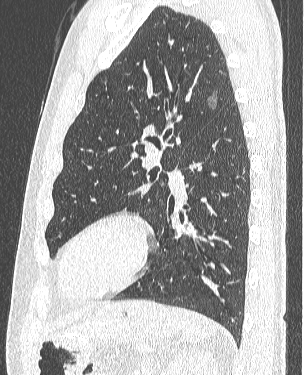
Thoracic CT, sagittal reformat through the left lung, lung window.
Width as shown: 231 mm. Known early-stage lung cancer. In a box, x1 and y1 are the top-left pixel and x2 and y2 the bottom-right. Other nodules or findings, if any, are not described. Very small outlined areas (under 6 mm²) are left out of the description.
FINDINGS: Nodule within the left lung, with aerated lung around it, toward the back, about 15 x 10 mm in this plane. Position: x1=206 y1=91 x2=217 y2=108.
Summary: This is the known early-stage lung cancer.